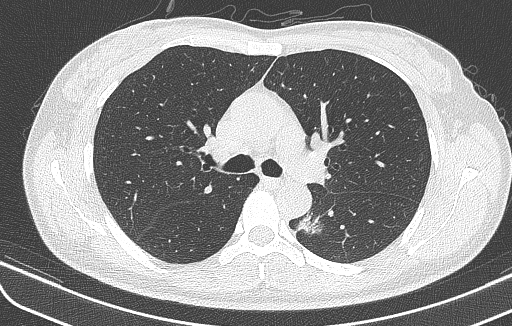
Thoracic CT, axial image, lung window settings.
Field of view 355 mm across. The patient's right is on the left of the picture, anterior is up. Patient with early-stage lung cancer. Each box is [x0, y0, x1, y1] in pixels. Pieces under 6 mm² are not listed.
Findings: A nodule is seen within the mid left lung, posteriorly; it measures about 1.9 x 1.6 cm here. Its bounding box is [297, 214, 323, 236].
Summary: This is the known early-stage lung cancer.